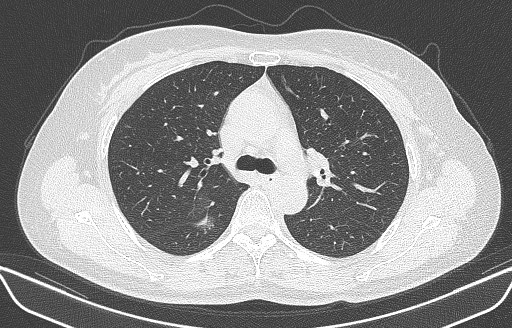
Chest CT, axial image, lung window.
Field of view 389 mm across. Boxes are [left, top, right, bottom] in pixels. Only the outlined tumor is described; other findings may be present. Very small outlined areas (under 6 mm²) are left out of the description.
On this image: Nodule within the right lung, toward the back, about 16 x 13 mm in this plane. Position: [196, 215, 215, 231].
Summary: Concerning for primary lung cancer.